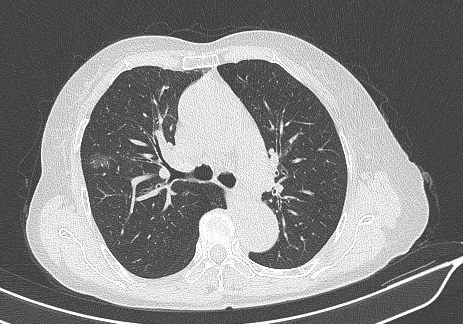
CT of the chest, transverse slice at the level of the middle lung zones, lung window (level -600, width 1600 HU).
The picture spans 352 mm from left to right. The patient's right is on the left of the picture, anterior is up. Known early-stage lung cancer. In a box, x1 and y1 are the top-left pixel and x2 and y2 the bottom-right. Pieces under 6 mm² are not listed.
{"findings": "There is a nodule in the mid right lung, surrounded by aerated lung, measuring about 15 by 14 mm on this slice.", "position": "Its bounding box is x1=90 y1=153 x2=108 y2=169.", "impression": "This is the known early-stage lung cancer."}